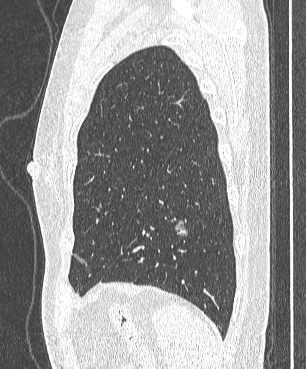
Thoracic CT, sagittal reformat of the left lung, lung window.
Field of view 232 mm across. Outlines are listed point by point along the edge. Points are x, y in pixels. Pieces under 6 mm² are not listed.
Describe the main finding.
This plane shows a nodule within the lower left lung, with aerated lung around it, about 14 x 9 mm. Suspicious for primary lung cancer.
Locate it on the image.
Outline: 179,221 184,222 187,230 187,236 180,236 180,234 175,229 175,224.